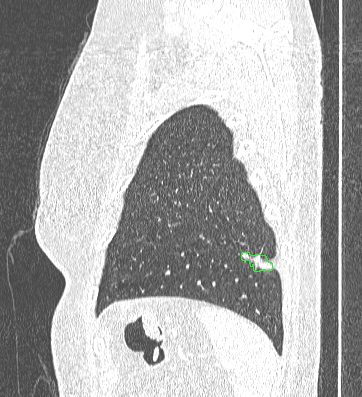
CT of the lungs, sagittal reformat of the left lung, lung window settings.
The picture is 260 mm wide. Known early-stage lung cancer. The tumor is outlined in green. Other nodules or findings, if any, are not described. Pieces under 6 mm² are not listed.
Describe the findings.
This plane shows a nodule within the lower left lung, with aerated lung around it, posteriorly, about 2.4 x 1.2 cm. In keeping with the known early-stage lung cancer.